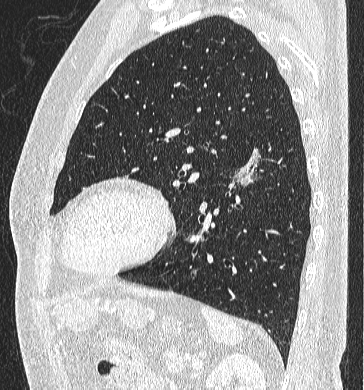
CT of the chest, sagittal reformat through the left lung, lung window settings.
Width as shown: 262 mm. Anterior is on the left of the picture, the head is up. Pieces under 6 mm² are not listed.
Nodule in the mid left lung, surrounded by aerated lung, toward the back, about 33 x 20 mm in this plane. Suspicious for primary lung cancer.